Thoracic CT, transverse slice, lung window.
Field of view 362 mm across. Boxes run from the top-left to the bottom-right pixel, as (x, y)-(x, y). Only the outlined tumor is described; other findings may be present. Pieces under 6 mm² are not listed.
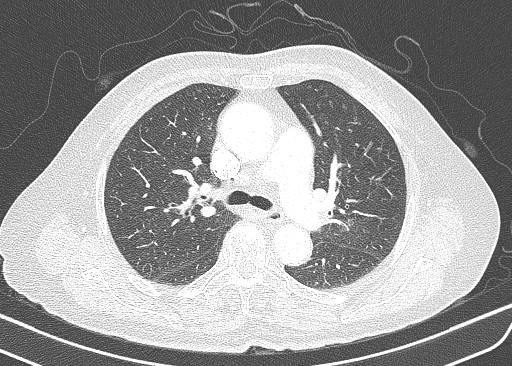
There is a nodule within the left lung, with aerated lung around it, measuring about 12 x 10 mm on this slice. The tumor is larger on the slices below. It lies within (345, 218)-(358, 230).